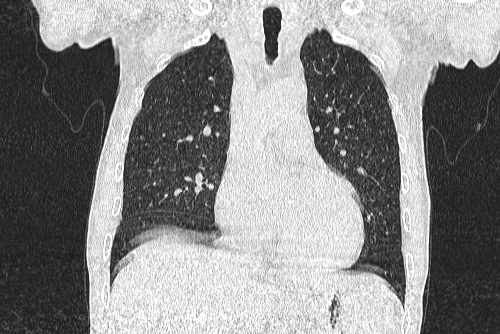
Chest CT, coronal reformat, lung window (level -500, width 1400 HU).
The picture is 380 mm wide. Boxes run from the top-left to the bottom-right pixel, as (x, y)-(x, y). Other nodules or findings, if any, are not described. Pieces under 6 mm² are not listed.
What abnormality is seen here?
A nodule is seen within the upper right lung, with aerated lung around it; it measures about 9 by 4 mm here. Only the margin of the tumor lies in this plane.
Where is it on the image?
It lies within (162, 84)-(167, 95).